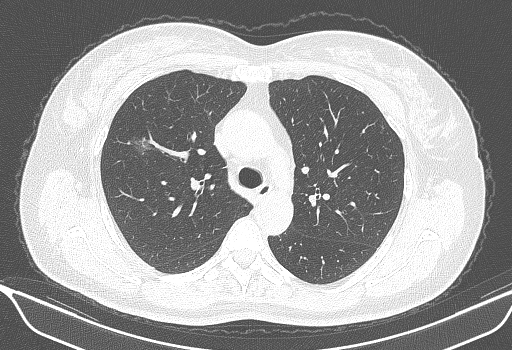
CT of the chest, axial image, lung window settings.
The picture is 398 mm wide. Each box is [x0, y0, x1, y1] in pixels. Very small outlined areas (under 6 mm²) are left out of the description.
Description: There is a nodule in the right lung, surrounded by aerated lung, measuring about 21 x 15 mm on this slice. Location on the image: [130, 137, 155, 155].
Impression: Primary lung cancer should be considered.